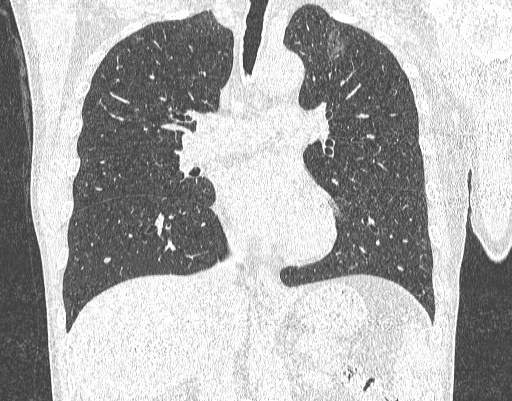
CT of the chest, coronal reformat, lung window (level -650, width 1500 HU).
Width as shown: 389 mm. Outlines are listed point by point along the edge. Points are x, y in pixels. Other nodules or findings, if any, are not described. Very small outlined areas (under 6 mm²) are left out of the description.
On this image: A lesion is seen within the upper left lung, with aerated lung around it; it measures about 28 by 18 mm here. Its edge follows 336,26 338,26 342,30 343,36 345,37 345,40 347,42 347,46 345,49 344,56 342,56 340,60 329,60 328,49 326,48 325,43 328,38 329,30 334,29.
Impression: Suspicious for primary lung cancer.